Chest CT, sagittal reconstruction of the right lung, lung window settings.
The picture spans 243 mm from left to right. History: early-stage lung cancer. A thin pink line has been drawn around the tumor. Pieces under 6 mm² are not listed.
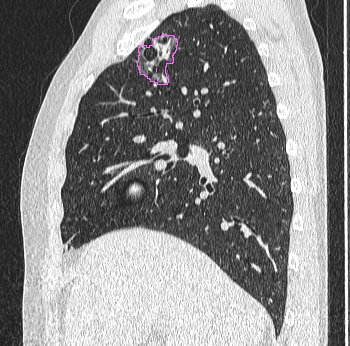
On this image: There is a nodule in the upper right lung, surrounded by aerated lung, anteriorly, measuring about 3.5 x 2.6 cm on this plane.
Conclusion: This is the known early-stage lung cancer.